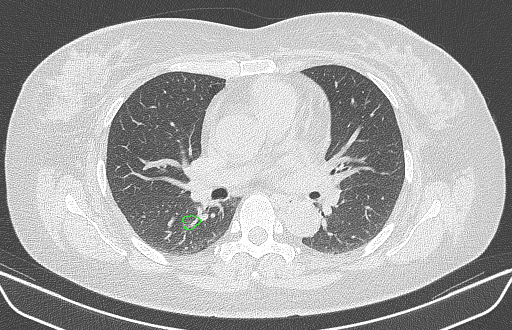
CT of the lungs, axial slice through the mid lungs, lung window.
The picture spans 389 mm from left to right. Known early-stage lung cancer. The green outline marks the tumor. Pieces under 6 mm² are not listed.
{"findings": "There is a nodule within the mid right lung, with aerated lung around it, posteriorly, measuring about 1.3 x 1.0 cm on this slice.", "impression": "This is the known early-stage lung cancer."}